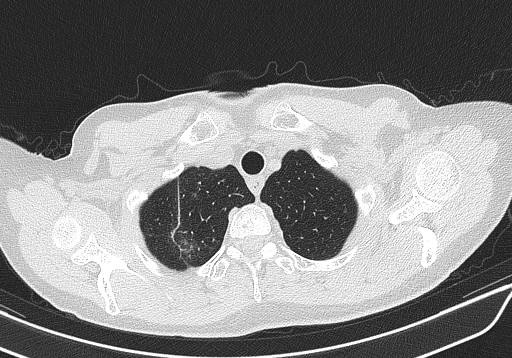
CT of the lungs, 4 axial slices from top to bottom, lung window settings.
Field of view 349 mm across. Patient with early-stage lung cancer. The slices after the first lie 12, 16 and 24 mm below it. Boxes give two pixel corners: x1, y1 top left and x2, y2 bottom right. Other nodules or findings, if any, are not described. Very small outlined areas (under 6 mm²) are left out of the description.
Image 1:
A nodule is seen within the upper right lung, with aerated lung around it, toward the back; it measures about 9 x 6 mm here. The tumor is larger on the slices below. Position: x1=184 y1=237 x2=196 y2=246.
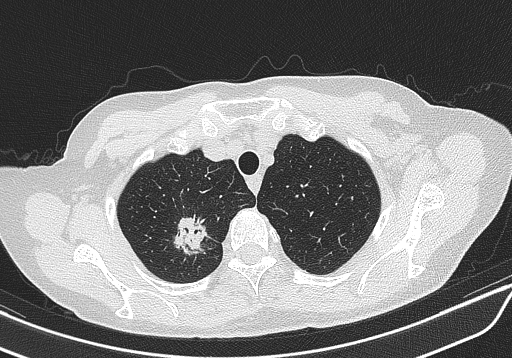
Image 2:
There is a solid nodule in the upper right lung, measuring about 29 x 24 mm on this slice. It lies within x1=175 y1=216 x2=207 y2=256.
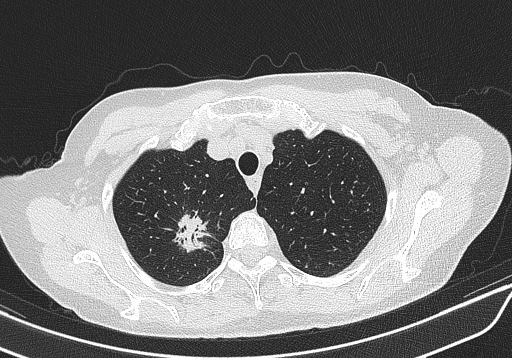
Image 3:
At this level it is about 28 by 25 mm. Its bounding box is x1=174 y1=214 x2=208 y2=252.
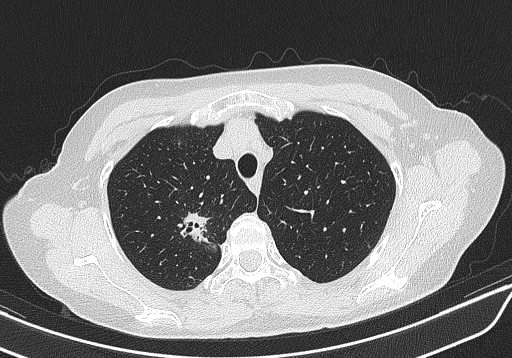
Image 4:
It measures about 22 by 16 mm on this slice. It lies within x1=183 y1=212 x2=206 y2=243.
Conclusion: The solid nodule measures 28 x 25 mm at its widest and spans 36 mm craniocaudally. This is the known early-stage lung cancer.